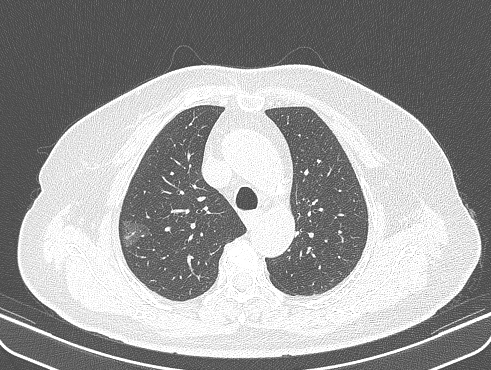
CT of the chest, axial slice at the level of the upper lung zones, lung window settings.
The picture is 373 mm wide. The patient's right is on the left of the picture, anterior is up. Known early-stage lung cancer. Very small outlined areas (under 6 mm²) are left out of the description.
Ground-glass nodule within the upper right lung, about 2.6 x 2.2 cm in this plane. This is the known early-stage lung cancer.